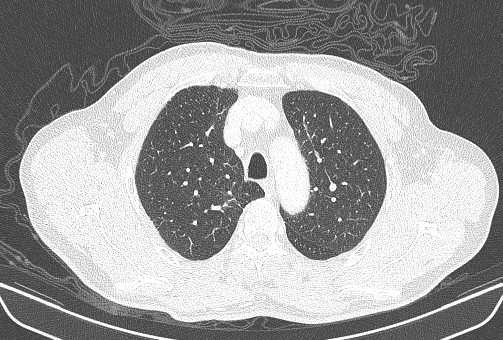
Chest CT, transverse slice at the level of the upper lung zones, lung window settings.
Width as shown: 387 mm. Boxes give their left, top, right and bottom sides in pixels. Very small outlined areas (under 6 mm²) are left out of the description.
- Findings: This slice shows a nodule in the upper right lung, about 5 x 5 mm. The tumor is larger on the slices below.
- Position: left=229, top=192, right=234, bottom=197.